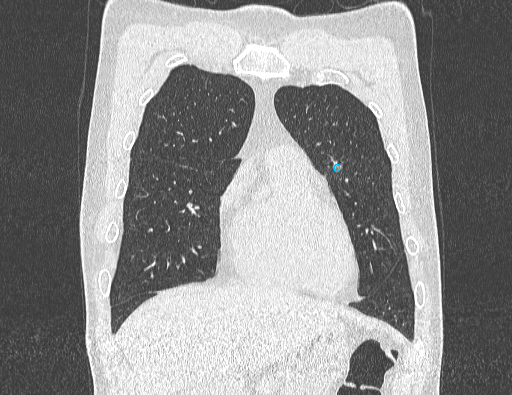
Thoracic CT, coronal reformat, lung window settings.
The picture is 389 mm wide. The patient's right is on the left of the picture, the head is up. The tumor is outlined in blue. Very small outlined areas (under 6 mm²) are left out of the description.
- Findings: This plane shows a nodule in the mid left lung, surrounded by aerated lung, about 5 by 3 mm. This plane passes near the tumor's edge.